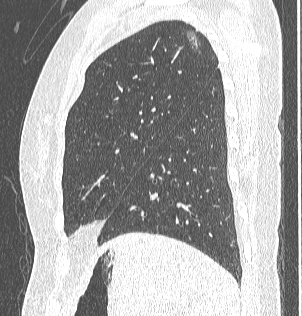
CT of the chest, sagittal reconstruction of the left lung, lung window.
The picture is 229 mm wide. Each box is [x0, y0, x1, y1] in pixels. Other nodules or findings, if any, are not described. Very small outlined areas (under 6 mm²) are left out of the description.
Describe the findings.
This plane shows a nodule within the upper left lung, toward the back, about 18 x 12 mm. Suspicious for primary lung cancer.
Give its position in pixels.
Its bounding box is [187, 29, 201, 50].